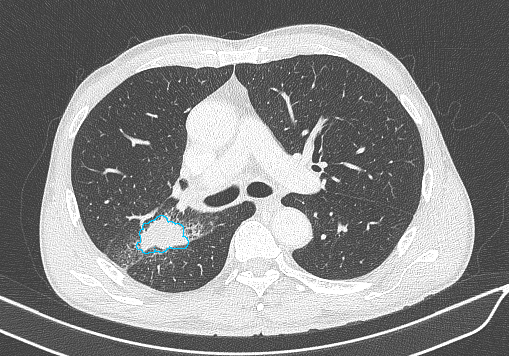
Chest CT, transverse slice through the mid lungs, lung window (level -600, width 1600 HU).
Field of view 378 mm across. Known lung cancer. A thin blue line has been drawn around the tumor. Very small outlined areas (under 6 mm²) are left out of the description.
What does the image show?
This slice shows a mass in the mid right lung, surrounded by aerated lung, toward the back, about 38 by 27 mm. This is the known lung cancer.